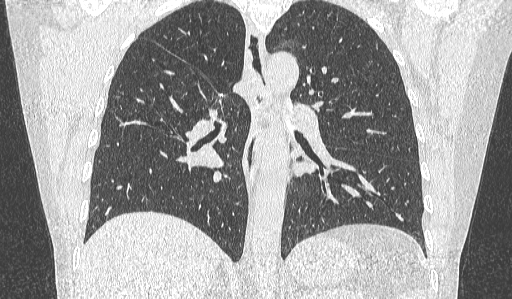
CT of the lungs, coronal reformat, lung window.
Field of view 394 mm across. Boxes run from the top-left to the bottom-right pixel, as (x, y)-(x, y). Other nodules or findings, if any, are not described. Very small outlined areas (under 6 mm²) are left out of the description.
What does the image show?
There is a nodule in the upper left lung, measuring about 1.5 x 1.1 cm on this plane. Suspicious for primary lung cancer.
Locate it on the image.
Location on the image: (280, 38)-(298, 48).